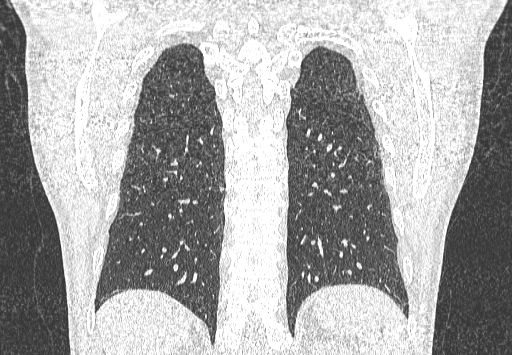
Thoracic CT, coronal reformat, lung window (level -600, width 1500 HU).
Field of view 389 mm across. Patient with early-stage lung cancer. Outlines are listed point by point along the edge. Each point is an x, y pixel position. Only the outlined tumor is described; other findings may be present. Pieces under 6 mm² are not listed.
{"findings": "This plane shows a nodule within the right lung, about 11 x 6 mm. Only the margin of the tumor lies in this plane.", "position": "Its edge follows (214, 180) (216, 180) (217, 183) (223, 186) (223, 190) (221, 189) (219, 191) (216, 186) (213, 186)."}